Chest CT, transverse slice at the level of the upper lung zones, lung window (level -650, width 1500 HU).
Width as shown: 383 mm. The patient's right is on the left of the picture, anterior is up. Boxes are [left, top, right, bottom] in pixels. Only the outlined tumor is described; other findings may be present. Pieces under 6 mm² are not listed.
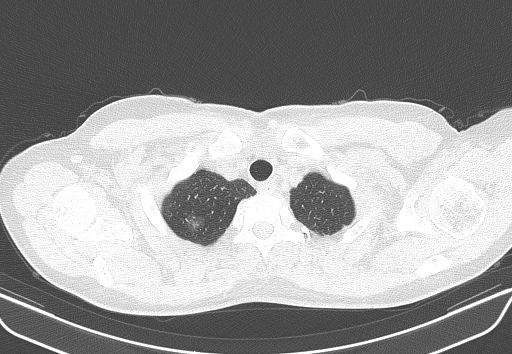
There is a nodule within the upper right lung, with aerated lung around it, measuring about 16 by 13 mm on this slice. Location on the image: [187, 215, 204, 233]. Concerning for primary lung cancer.